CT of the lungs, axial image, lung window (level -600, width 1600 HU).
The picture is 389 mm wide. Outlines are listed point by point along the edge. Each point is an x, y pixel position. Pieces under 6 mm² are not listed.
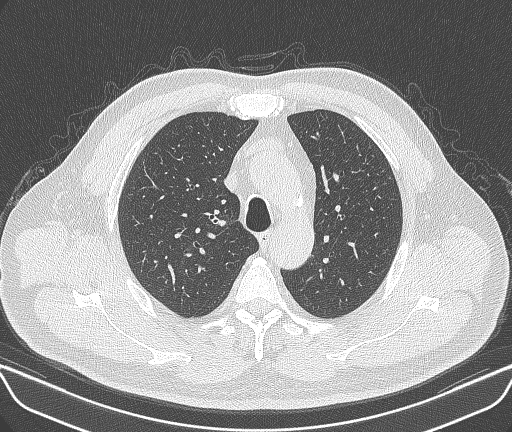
On this image: A nodule is seen within the upper right lung; it measures about 11 by 7 mm here. The tumor is larger on the slices above. Its outline runs through (217, 219) (224, 220) (226, 223) (225, 226) (222, 227) (214, 224) (213, 222).